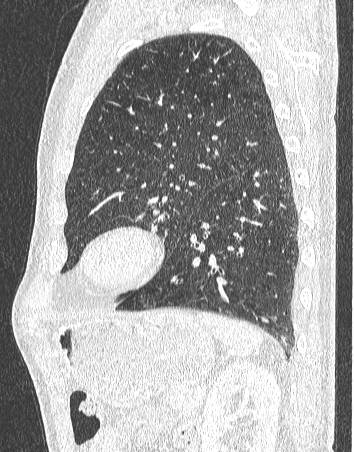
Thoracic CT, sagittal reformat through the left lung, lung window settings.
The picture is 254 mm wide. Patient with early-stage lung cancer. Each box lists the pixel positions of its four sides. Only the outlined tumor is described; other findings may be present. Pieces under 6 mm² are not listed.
This plane shows a nodule within the mid left lung, with aerated lung around it, posteriorly, about 14 by 12 mm. It lies within left=242, top=167, right=259, bottom=181. In keeping with the known early-stage lung cancer.